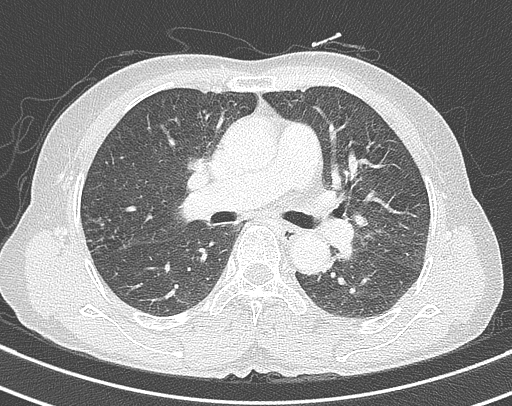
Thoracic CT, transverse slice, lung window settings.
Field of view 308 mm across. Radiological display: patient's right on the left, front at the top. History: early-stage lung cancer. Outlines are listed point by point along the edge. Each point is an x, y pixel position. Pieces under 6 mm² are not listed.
Description: There is a lesion in the left lung, surrounded by aerated lung, measuring about 7 by 5 mm on this slice. This slice lies near the lower end of the tumor. Outline: 378,226 382,228 382,234 380,236 376,234 376,228.